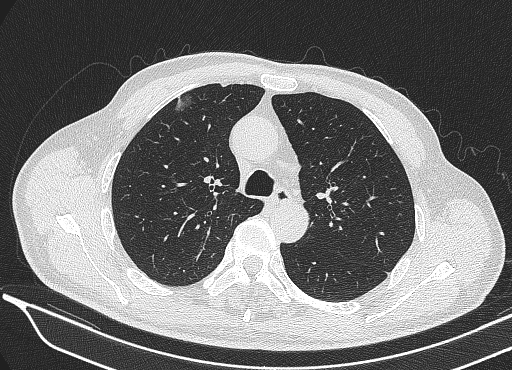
CT of the chest, axial image, lung window.
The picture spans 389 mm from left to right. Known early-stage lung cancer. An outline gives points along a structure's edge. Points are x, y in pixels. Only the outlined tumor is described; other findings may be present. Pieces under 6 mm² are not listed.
- Findings: This slice shows a ground-glass nodule in the right lung, anteriorly, about 1.9 x 1.2 cm.
- Position: (183, 94) (191, 95) (190, 102) (191, 105) (187, 107) (186, 110) (175, 112) (173, 110) (175, 100).
- Impression: In keeping with the known early-stage lung cancer.